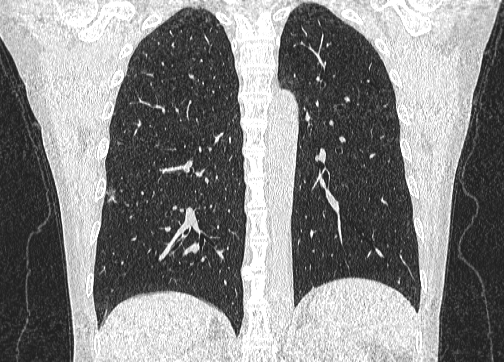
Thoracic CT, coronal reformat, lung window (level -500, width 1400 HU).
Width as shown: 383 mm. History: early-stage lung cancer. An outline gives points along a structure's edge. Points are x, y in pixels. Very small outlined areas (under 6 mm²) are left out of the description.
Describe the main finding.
Nodule within the upper right lung, with aerated lung around it, about 16 by 8 mm in this plane. This plane passes near the tumor's edge.
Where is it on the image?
Its outline runs through (136, 66) (141, 66) (149, 74) (147, 82) (144, 81) (143, 75) (139, 74) (135, 70).